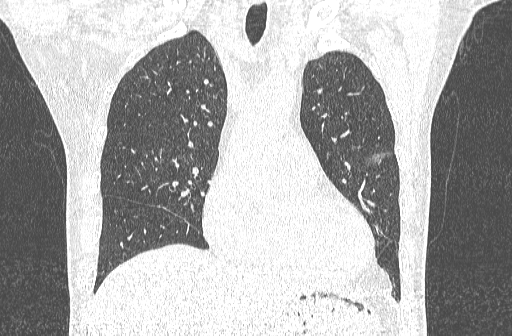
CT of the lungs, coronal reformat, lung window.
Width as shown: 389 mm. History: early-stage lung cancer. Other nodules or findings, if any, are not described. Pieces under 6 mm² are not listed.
- Findings: This plane shows a nodule within the mid left lung, with aerated lung around it, about 19 x 15 mm.
- Impression: This is the known early-stage lung cancer.